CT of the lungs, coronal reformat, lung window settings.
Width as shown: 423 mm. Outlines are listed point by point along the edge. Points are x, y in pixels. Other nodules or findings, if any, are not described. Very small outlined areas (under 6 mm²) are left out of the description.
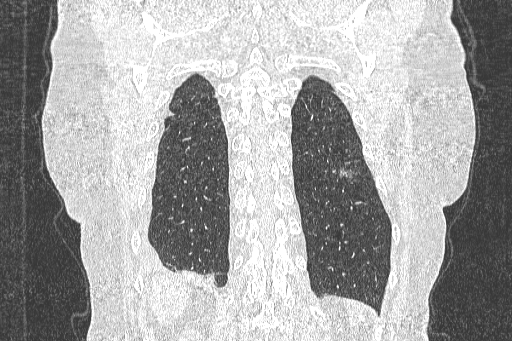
- Findings: There is a nodule within the left lung, with aerated lung around it, measuring about 14 by 11 mm on this plane. This plane passes near the tumor's edge.
- Position: Its edge follows 341,167 352,168 352,171 347,172 345,182 342,178 339,177 339,172.